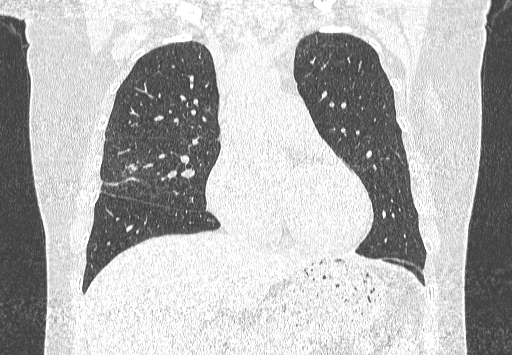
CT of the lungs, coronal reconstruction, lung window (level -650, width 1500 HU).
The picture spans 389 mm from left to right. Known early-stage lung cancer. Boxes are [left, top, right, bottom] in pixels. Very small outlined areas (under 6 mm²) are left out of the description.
{"findings": "This plane shows a nodule within the mid right lung, with aerated lung around it, about 10 by 9 mm. This plane passes near the tumor's edge.", "position": "[126, 163, 138, 171]."}